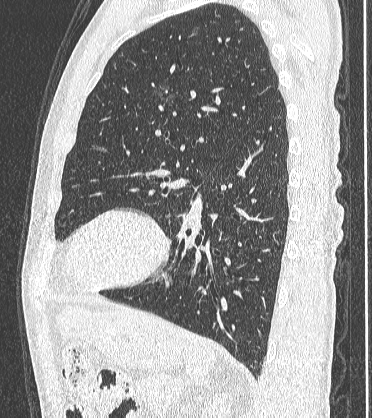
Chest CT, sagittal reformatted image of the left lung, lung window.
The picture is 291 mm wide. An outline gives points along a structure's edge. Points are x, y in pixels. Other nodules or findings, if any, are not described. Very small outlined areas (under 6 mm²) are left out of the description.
{"findings": "This plane shows a pure ground-glass nodule in the upper left lung, surrounded by aerated lung, about 21 x 19 mm.", "position": "Its outline runs through 156,83 168,83 172,87 173,99 170,104 165,104 164,102 160,102 159,104 156,104 152,96 152,91 156,85.", "impression": "Suspicious for primary lung cancer."}